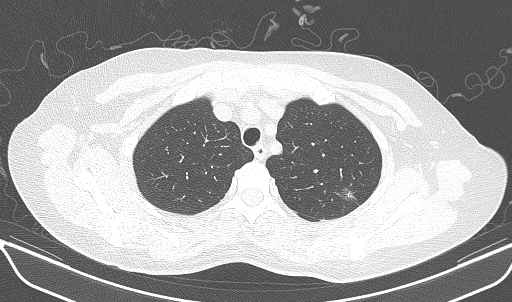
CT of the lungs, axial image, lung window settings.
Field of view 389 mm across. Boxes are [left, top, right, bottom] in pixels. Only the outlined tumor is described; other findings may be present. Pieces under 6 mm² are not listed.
Findings: Nodule in the upper left lung, surrounded by aerated lung, toward the back, about 1.4 x 1.3 cm in this plane. It lies within [339, 187, 356, 202].
IMPRESSION: Primary lung cancer should be considered.